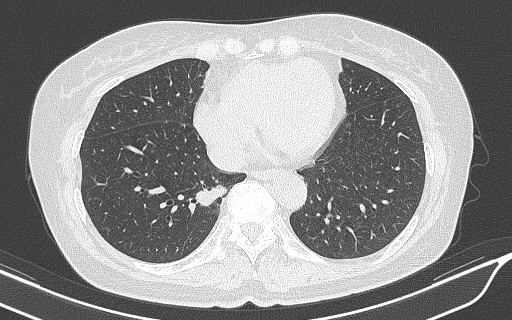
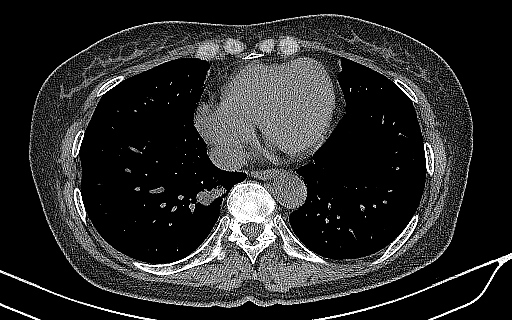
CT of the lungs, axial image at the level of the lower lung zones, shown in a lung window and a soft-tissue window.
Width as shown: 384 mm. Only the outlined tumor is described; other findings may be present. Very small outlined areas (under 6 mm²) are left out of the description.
A solid nodule is seen within the lower right lung; it measures about 25 x 15 mm here. Concerning for primary lung cancer.